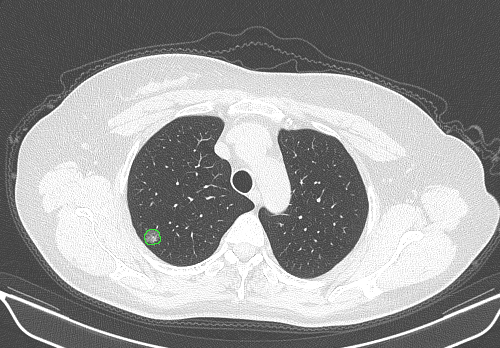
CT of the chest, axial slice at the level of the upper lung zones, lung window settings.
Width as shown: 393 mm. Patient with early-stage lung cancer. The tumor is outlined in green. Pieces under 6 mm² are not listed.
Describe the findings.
A nodule is seen in the upper right lung, surrounded by aerated lung, toward the back; it measures about 1.2 x 1.2 cm here. This is the known early-stage lung cancer.